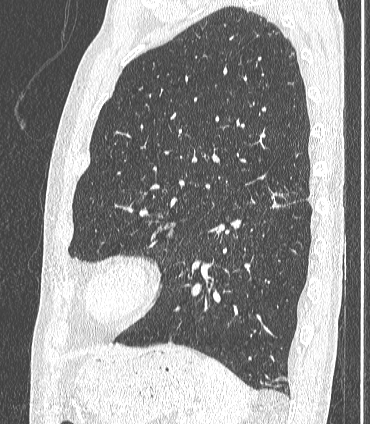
CT of the lungs, sagittal reconstruction of the left lung, lung window.
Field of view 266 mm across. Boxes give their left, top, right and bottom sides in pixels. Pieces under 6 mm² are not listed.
{"findings": "There is a nodule within the mid left lung, with aerated lung around it, toward the back, measuring about 8 by 6 mm on this plane. This plane passes near the tumor's edge.", "position": "It lies within left=272, top=200, right=278, bottom=208."}